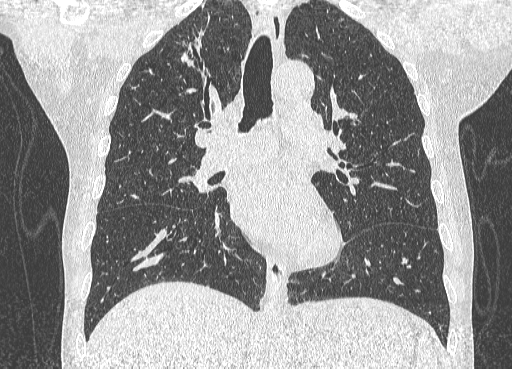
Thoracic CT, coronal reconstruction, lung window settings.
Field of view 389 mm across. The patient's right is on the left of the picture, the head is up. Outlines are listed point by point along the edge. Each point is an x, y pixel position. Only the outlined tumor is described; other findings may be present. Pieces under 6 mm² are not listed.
- Findings: This plane shows a nodule within the upper right lung, with aerated lung around it, about 2.4 x 1.6 cm.
- Position: Its edge follows 194,37 198,38 198,42 201,45 199,57 201,63 197,67 195,66 197,58 195,56 193,66 189,67 185,63 182,63 181,58 185,54 187,57 189,55 188,50 190,48 190,43 191,41 192,42 193,41.
- Impression: Concerning for primary lung cancer.